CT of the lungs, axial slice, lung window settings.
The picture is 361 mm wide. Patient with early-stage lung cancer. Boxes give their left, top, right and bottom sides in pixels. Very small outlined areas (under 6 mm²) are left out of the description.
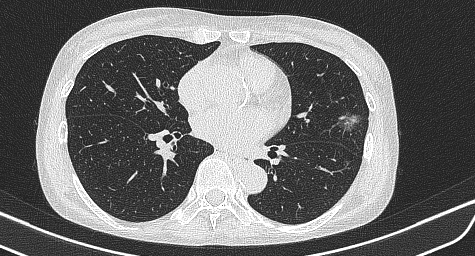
- Findings: A nodule is seen in the mid left lung, surrounded by aerated lung; it measures about 21 x 18 mm here.
- Position: Its bounding box is left=335, top=112, right=360, bottom=132.
- Impression: This is the known early-stage lung cancer.